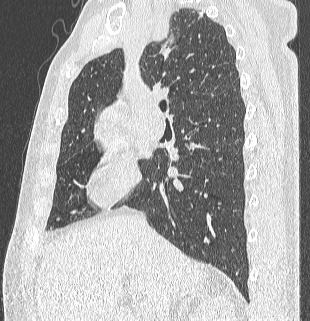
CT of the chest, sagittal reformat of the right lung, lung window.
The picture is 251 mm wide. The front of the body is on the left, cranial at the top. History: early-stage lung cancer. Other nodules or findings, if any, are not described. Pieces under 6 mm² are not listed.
A nodule is seen in the upper right lung, surrounded by aerated lung; it measures about 2.6 x 1.5 cm here. This is the known early-stage lung cancer.